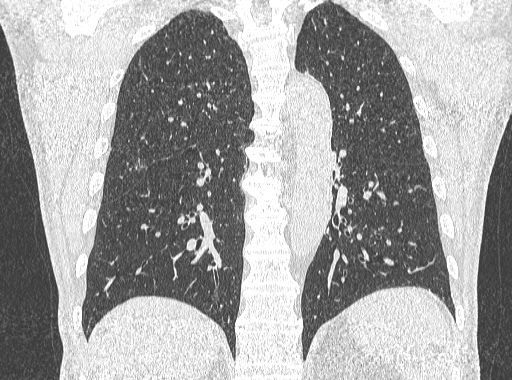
Chest CT, coronal reformatted image, lung window.
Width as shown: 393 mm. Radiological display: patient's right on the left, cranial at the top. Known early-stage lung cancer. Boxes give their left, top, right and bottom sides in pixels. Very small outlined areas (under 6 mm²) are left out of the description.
- Findings: The outlined tumor is cut in two separate parts on this plane. The tumor lies within the mid right lung, with aerated lung around it. Part 1 measures about 1.3 x 1.1 cm. Part 2 measures about 4 by 3 mm.
- Position: Part 1. Position: left=136, top=158, right=148, bottom=172. Part 2. It lies within left=162, top=160, right=165, bottom=164.
- Impression: This is the known early-stage lung cancer.